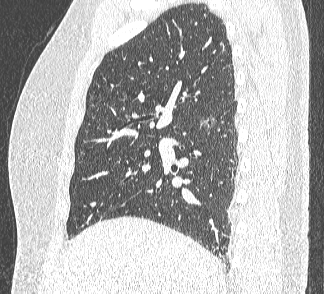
Thoracic CT, sagittal reformatted image of the right lung, lung window (level -650, width 1500 HU).
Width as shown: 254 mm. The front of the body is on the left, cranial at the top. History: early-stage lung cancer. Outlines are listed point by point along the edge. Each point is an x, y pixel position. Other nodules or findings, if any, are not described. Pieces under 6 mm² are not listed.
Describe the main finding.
There is a nodule in the mid right lung, surrounded by aerated lung, posteriorly, measuring about 14 by 13 mm on this plane. This is the known early-stage lung cancer.
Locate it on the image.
Outline: 202,117 204,119 206,117 213,117 213,119 215,121 215,125 213,126 213,129 210,129 209,131 205,131 205,128 202,127 201,122.